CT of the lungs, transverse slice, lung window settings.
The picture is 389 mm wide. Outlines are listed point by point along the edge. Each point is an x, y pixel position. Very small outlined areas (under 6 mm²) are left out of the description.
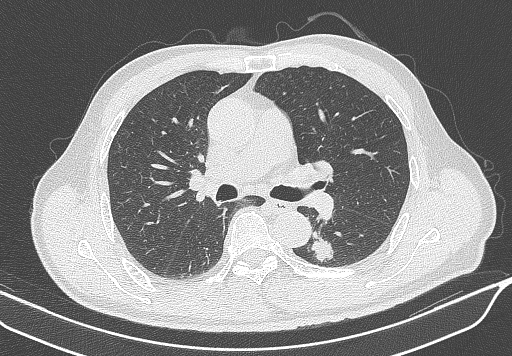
{"findings": "This slice shows a solid nodule within the mid left lung, with aerated lung around it, toward the back, about 19 by 17 mm.", "position": "Its edge follows 324,239 327,240 332,247 331,249 332,256 330,259 326,261 317,259 313,255 315,251 311,247 312,244 316,241 320,242.", "impression": "Primary lung cancer should be considered."}